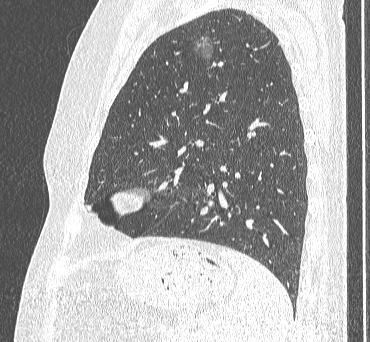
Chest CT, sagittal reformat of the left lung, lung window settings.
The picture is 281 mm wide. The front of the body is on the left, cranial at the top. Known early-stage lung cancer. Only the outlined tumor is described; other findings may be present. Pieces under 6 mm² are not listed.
Nodule in the upper left lung, surrounded by aerated lung, about 20 x 18 mm in this plane. In keeping with the known early-stage lung cancer.